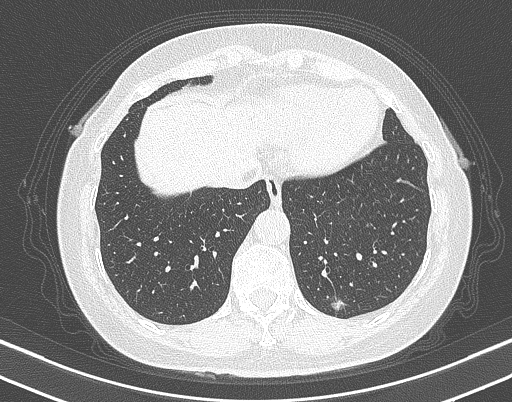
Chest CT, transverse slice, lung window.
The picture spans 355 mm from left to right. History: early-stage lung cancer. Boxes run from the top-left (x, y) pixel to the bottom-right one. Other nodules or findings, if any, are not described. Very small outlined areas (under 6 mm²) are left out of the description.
A nodule is seen within the lower left lung, with aerated lung around it, posteriorly; it measures about 1.2 x 1.1 cm here. Location on the image: (331, 297) to (344, 311). In keeping with the known early-stage lung cancer.